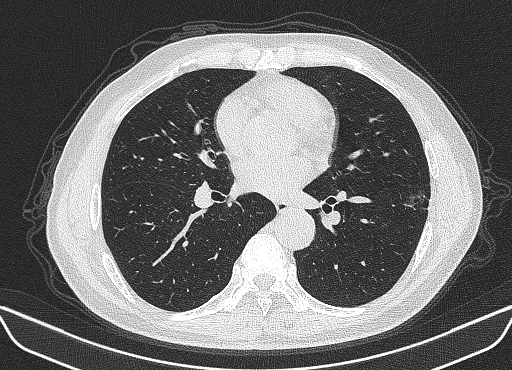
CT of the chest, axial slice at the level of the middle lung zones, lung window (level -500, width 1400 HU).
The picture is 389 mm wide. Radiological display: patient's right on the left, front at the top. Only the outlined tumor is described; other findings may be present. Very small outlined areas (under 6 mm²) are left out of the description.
Description: Pure ground-glass nodule within the mid left lung, about 1.9 x 1.8 cm in this plane.
Summary: Primary lung cancer should be considered.